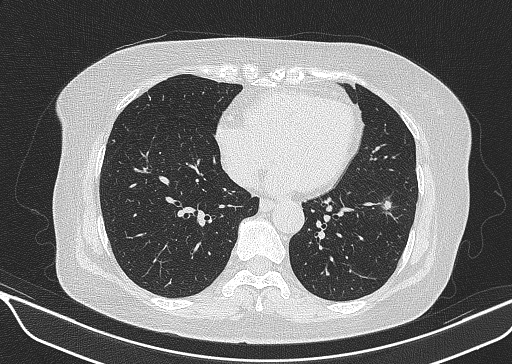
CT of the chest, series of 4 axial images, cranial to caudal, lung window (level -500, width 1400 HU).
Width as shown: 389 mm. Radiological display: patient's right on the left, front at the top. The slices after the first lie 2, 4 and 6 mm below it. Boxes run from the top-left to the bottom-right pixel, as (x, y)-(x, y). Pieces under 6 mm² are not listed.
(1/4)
A solid nodule is seen within the lower left lung, with aerated lung around it; it measures about 10 x 8 mm here. Position: (381, 200)-(390, 211).
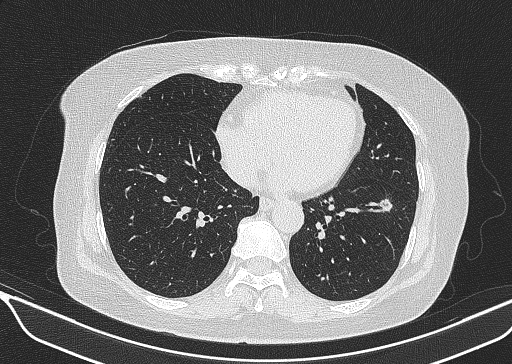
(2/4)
At this level it is about 11 x 10 mm. Its bounding box is (380, 199)-(392, 212).
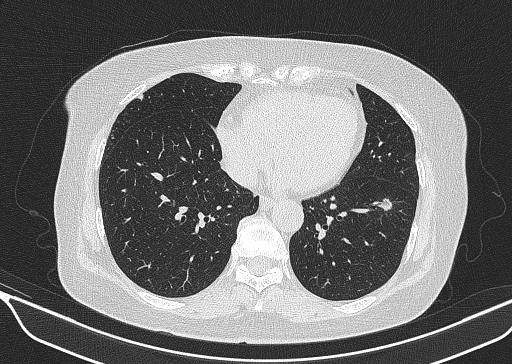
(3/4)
The solid nodule measures about 11 by 9 mm here. Its bounding box is (381, 198)-(392, 211).
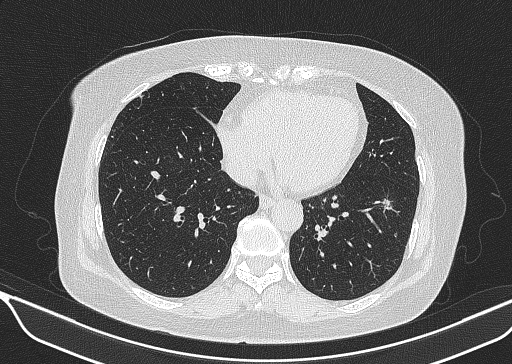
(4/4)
It measures about 10 by 9 mm on this slice. Position: (381, 198)-(391, 209).
IMPRESSION: The solid nodule measures 1.1 x 1.0 cm at its widest and spans 10 mm craniocaudally. Suspicious for primary lung cancer.